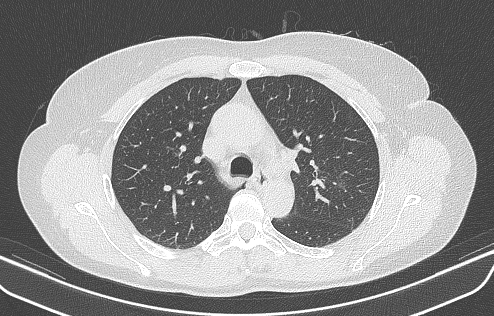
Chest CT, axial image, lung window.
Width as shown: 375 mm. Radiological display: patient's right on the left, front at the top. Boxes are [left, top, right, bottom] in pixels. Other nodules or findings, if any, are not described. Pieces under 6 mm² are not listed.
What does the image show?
Nodule in the left lung, surrounded by aerated lung, about 1.2 x 1.1 cm in this plane. The tumor is larger on the slices above.
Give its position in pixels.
Position: [336, 177, 351, 190].